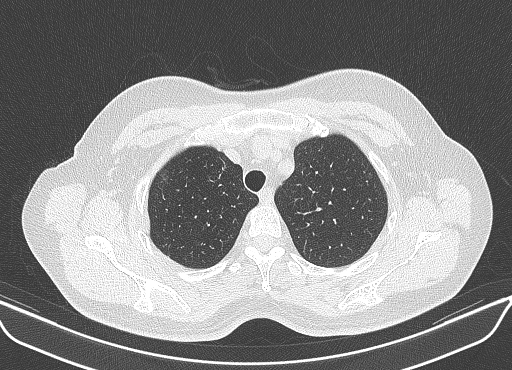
CT of the lungs, series of 5 axial images, cranial to caudal, lung window settings.
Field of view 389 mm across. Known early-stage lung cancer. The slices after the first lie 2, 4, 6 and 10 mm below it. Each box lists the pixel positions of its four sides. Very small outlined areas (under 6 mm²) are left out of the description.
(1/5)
A nodule is seen within the upper right lung, with aerated lung around it; it measures about 11 x 7 mm here. Its bounding box is left=163, top=170, right=172, bottom=183.
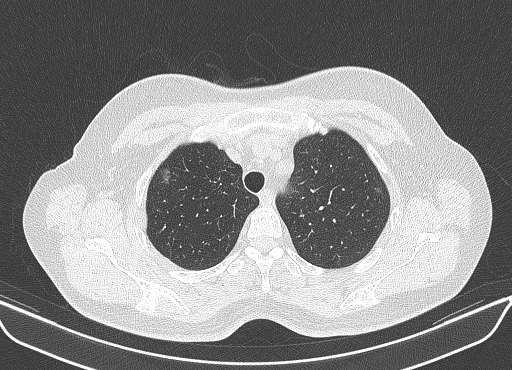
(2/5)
It measures about 14 x 14 mm on this slice. It lies within left=163, top=167, right=179, bottom=184.
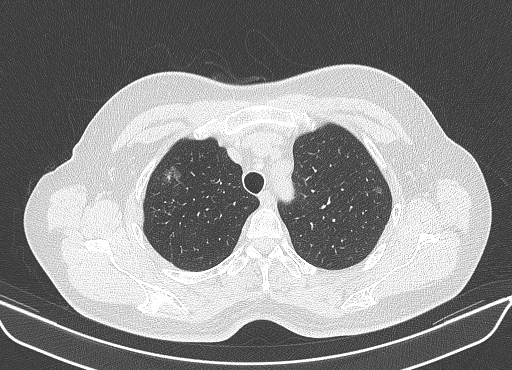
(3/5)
At this level it is about 1.4 x 1.3 cm. Position: left=163, top=167, right=180, bottom=183.
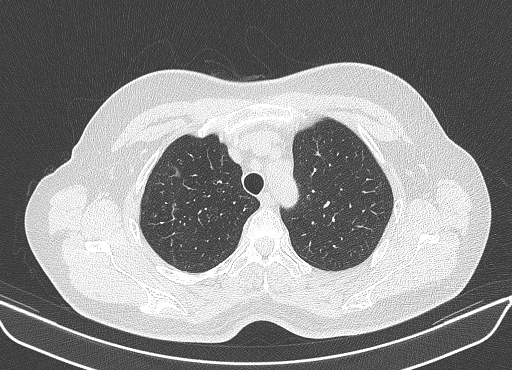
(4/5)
At this level it is about 1.4 x 1.1 cm. Position: left=166, top=166, right=179, bottom=184.
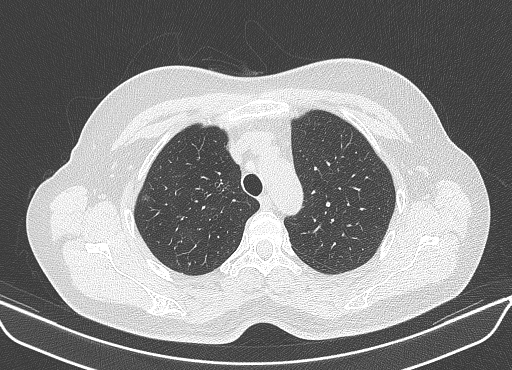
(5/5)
It measures about 11 by 4 mm on this slice. The tumor is larger on the slices above. Location on the image: left=169, top=174, right=182, bottom=178.
Impression: Nodule measuring 1.4 x 1.3 cm on its widest slice and 14 mm from top to bottom, volume about 0.97 mL. In keeping with the known early-stage lung cancer.